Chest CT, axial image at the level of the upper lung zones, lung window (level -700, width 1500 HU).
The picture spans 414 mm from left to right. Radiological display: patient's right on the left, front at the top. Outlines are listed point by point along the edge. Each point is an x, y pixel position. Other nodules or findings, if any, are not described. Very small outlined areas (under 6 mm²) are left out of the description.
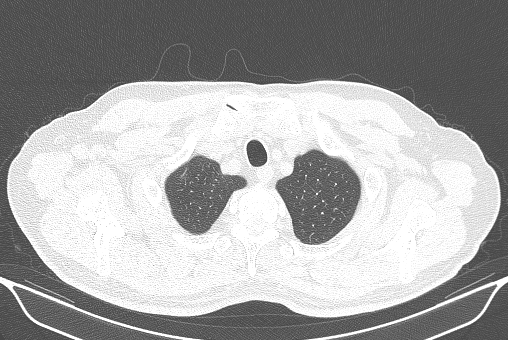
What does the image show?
There is a nodule within the upper right lung, with aerated lung around it, measuring about 7 x 7 mm on this slice. Primary lung cancer should be considered.
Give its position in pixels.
Its edge follows (184, 172) (187, 173) (188, 175) (187, 178) (185, 179) (182, 178) (181, 176) (182, 173).